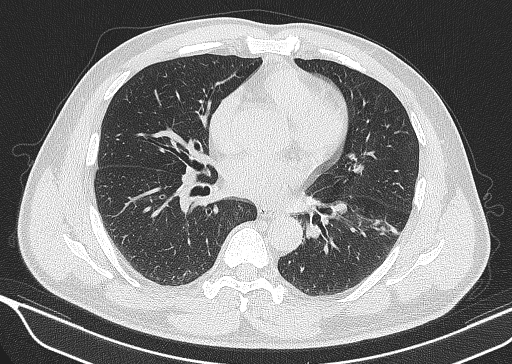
CT of the chest, 6 axial slices from top to bottom, lung window (level -500, width 1400 HU).
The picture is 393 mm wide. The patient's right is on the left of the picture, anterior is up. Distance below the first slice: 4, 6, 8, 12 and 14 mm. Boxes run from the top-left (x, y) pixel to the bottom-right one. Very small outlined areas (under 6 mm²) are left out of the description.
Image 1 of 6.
This slice shows a nodule within the left lung, with aerated lung around it, posteriorly, about 14 x 9 mm. It lies within (374, 220) to (387, 235).
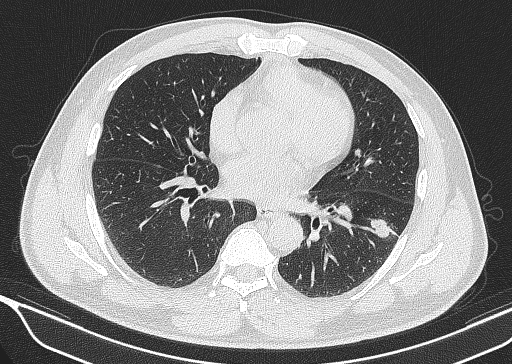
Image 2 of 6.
This slice shows a solid nodule in the lower left lung, surrounded by aerated lung, posteriorly, about 18 x 11 mm.
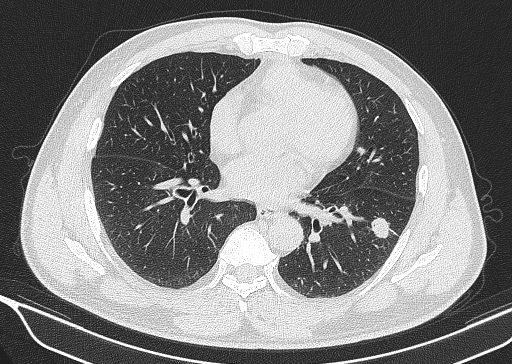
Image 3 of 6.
The solid nodule measures about 1.7 x 1.4 cm here.
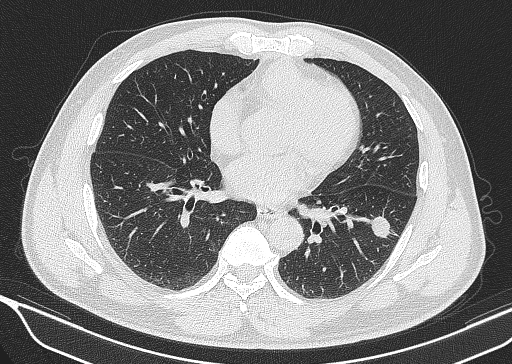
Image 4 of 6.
At this level it is about 1.8 x 1.5 cm.
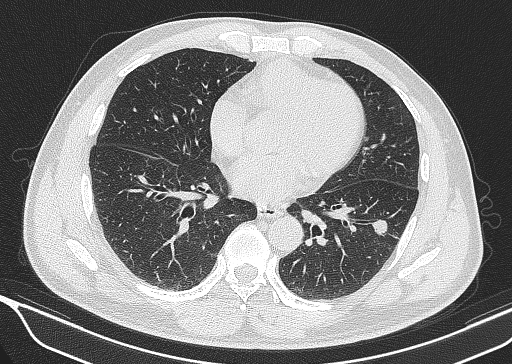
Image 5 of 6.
It measures about 1.5 x 1.2 cm on this slice. It lies within (371, 219) to (387, 233).
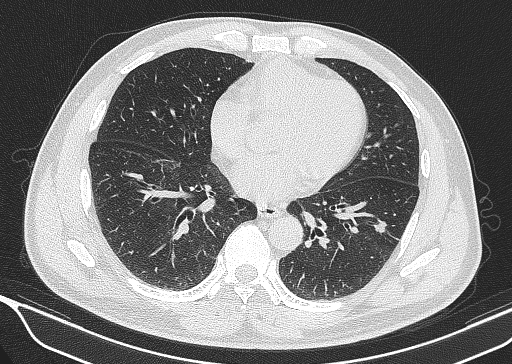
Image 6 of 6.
At this level it is about 14 by 10 mm. Position: (372, 219) to (388, 232).
Impression: The solid nodule measures 18 by 15 mm at its widest and spans 17 mm craniocaudally. Concerning for primary lung cancer.